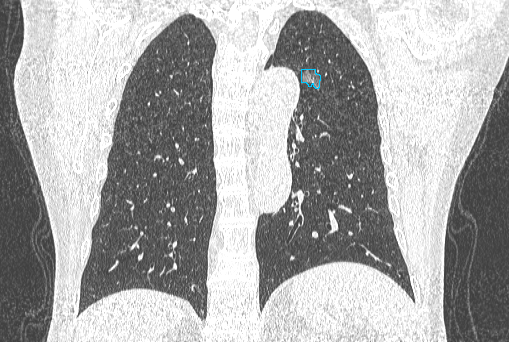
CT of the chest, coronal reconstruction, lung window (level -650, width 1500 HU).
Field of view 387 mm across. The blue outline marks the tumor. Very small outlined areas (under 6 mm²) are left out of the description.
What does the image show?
Nodule within the upper left lung, with aerated lung around it, about 18 x 13 mm in this plane. Suspicious for primary lung cancer.